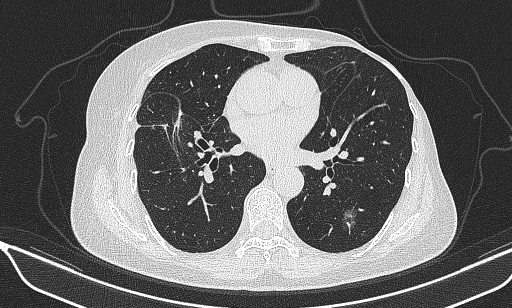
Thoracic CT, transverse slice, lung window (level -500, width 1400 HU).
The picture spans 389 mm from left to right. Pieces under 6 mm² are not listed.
There is a nodule within the upper left lung, with aerated lung around it, toward the back, measuring about 17 x 12 mm on this slice. Concerning for primary lung cancer.